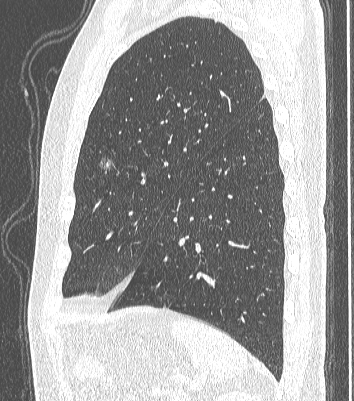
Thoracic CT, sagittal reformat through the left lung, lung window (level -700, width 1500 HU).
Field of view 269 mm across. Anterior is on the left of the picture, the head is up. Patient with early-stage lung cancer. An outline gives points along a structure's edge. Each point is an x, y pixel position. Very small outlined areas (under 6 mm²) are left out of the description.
Description: This plane shows a nodule in the mid left lung, surrounded by aerated lung, anteriorly, about 15 x 12 mm. Its outline runs through 102,157 111,157 114,159 114,171 103,170 103,168 100,166 100,161.
Impression: In keeping with the known early-stage lung cancer.